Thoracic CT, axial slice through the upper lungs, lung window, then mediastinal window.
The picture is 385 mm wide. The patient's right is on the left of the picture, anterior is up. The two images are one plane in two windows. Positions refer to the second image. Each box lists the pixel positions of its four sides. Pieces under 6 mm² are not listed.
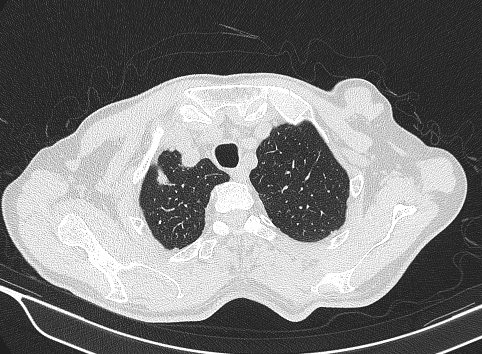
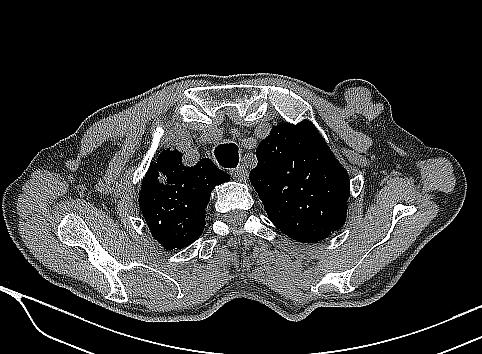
- Findings: Two separate areas of tumor are outlined on this slice. The tumor lies within the upper right lung, with aerated lung around it. Part 1 measures about 19 x 10 mm. Part 2 measures about 4 by 4 mm. This slice lies near the upper end of the tumor.
- Position: Part 1. It lies within left=157, top=164, right=168, bottom=186. Part 2. Position: left=173, top=167, right=176, bottom=171.